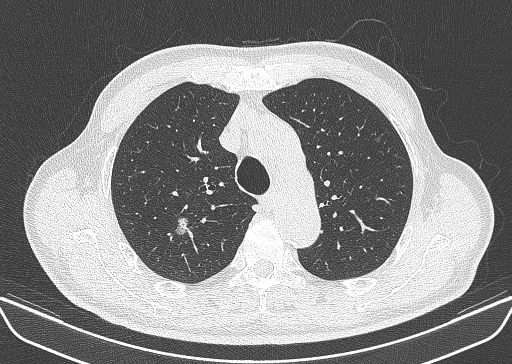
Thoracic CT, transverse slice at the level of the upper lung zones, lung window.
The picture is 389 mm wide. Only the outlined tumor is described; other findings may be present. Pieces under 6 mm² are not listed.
{"findings": "Nodule in the upper right lung, surrounded by aerated lung, posteriorly, about 17 x 15 mm in this plane.", "impression": "Concerning for primary lung cancer."}